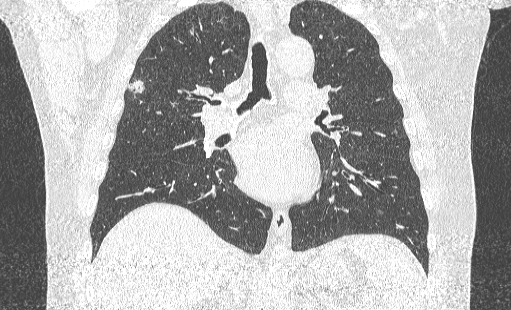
Thoracic CT, coronal reformatted image, lung window settings.
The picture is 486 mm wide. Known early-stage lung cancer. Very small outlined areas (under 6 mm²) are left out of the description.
Solid nodule in the right lung, surrounded by aerated lung, about 1.9 x 1.8 cm in this plane. In keeping with the known early-stage lung cancer.